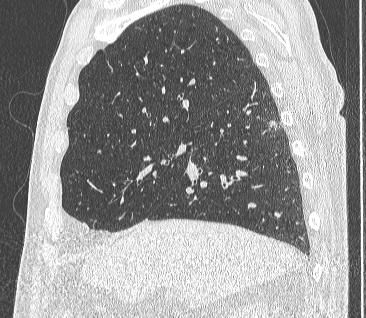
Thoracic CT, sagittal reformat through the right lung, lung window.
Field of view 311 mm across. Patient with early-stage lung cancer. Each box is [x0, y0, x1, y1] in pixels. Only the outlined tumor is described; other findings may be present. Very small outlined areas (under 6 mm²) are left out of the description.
Description: This plane shows a lesion within the mid right lung, posteriorly, about 15 by 11 mm. This plane passes near the tumor's edge. Location on the image: [267, 120, 283, 131].